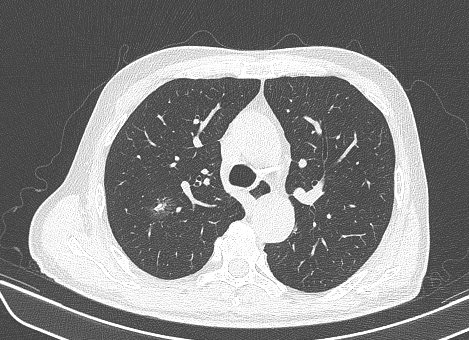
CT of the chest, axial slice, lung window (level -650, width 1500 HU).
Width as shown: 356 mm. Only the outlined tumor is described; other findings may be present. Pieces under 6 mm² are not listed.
FINDINGS: Nodule in the right lung, surrounded by aerated lung, about 21 by 16 mm in this plane.
Conclusion: Primary lung cancer should be considered.